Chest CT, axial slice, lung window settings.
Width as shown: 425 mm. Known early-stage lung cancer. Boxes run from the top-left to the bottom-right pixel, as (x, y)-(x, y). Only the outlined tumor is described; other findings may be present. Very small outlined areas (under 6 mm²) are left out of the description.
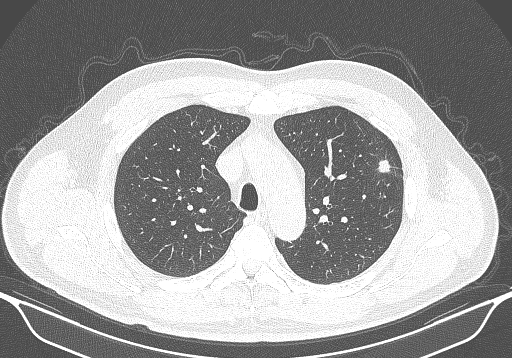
A solid nodule is seen within the upper left lung, with aerated lung around it; it measures about 14 x 14 mm here. Location on the image: (377, 159)-(391, 174). This is the known early-stage lung cancer.